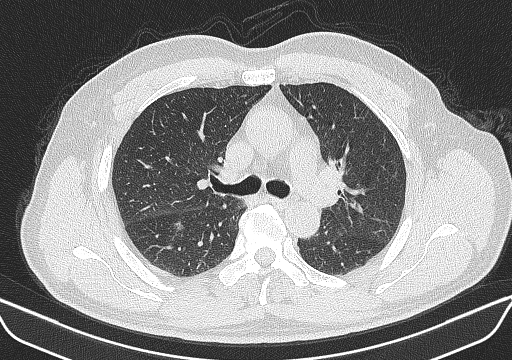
CT of the chest, axial slice, lung window.
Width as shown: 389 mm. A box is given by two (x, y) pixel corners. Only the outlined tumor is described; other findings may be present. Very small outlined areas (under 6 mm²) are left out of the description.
On this image: A nodule is seen within the right lung, with aerated lung around it, posteriorly; it measures about 9 by 8 mm here. Position: (174, 220)-(183, 231).
Summary: Primary lung cancer should be considered.